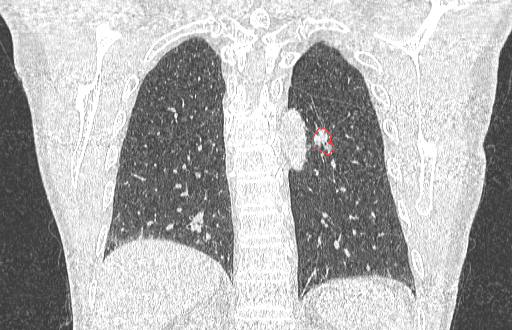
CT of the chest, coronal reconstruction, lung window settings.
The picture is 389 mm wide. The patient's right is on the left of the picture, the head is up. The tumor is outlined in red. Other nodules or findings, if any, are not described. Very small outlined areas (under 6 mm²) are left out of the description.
Findings: This plane shows a solid nodule in the mid left lung, surrounded by aerated lung, about 21 by 14 mm.
Summary: Primary lung cancer should be considered.